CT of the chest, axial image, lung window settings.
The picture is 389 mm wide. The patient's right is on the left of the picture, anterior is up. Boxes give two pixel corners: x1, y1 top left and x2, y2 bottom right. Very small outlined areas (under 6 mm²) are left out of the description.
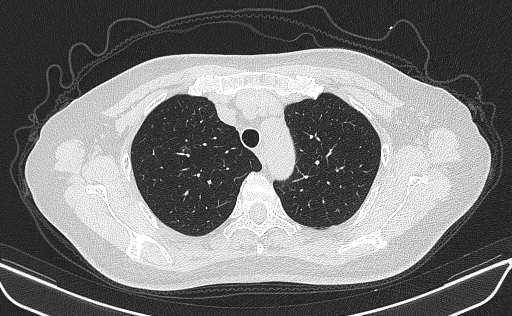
- Findings: Nodule within the upper right lung, with aerated lung around it, about 11 by 8 mm in this plane.
- Position: It lies within x1=180 y1=143 x2=191 y2=154.
- Impression: Suspicious for primary lung cancer.